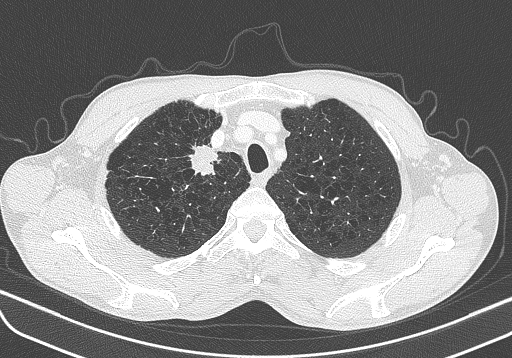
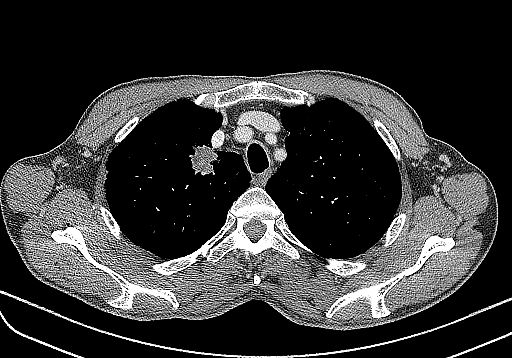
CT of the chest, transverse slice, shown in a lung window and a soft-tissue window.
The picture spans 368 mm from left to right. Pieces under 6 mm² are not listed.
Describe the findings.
There is a solid nodule in the upper right lung, measuring about 2.4 x 2.3 cm on this slice. Concerning for primary lung cancer.
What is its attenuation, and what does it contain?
It has a median attenuation of about 35 HU.